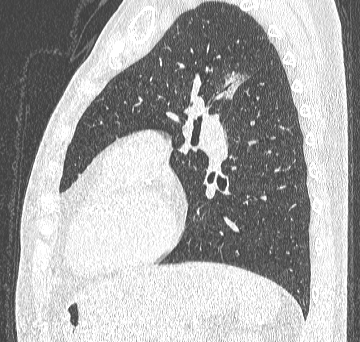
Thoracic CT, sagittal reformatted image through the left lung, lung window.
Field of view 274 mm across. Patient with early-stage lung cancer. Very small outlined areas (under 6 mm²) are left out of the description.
This plane shows a nodule within the upper left lung, with aerated lung around it, toward the back, about 28 by 15 mm. This is the known early-stage lung cancer.